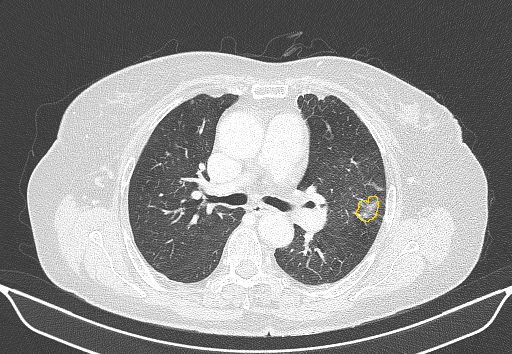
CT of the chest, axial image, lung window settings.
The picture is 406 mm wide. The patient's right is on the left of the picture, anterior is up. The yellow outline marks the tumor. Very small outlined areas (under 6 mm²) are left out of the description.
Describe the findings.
Nodule within the mid left lung, with aerated lung around it, about 21 by 16 mm in this plane. Concerning for primary lung cancer.